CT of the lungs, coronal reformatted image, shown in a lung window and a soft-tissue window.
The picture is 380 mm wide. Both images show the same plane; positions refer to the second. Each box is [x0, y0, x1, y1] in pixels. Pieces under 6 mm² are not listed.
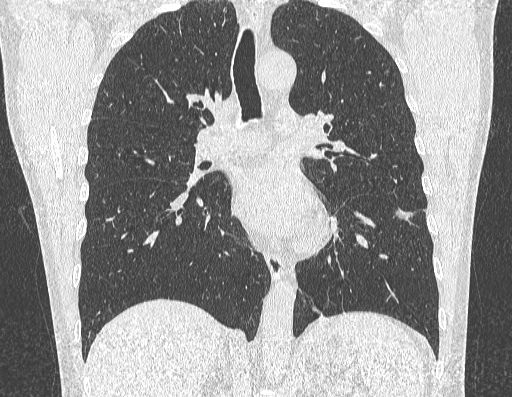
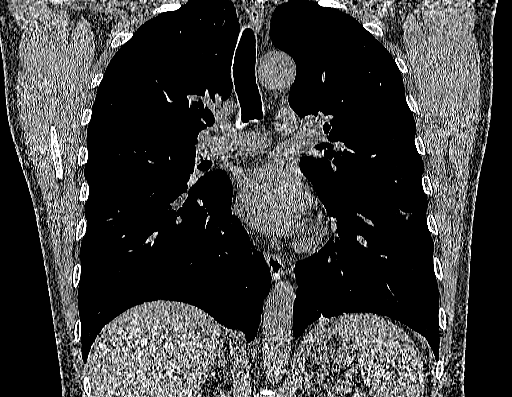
{"findings": "A nodule is seen within the left lung, with aerated lung around it; it measures about 15 by 12 mm here.", "position": "[396, 209, 414, 221].", "impression": "Primary lung cancer should be considered."}